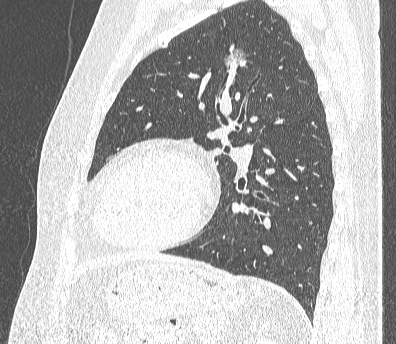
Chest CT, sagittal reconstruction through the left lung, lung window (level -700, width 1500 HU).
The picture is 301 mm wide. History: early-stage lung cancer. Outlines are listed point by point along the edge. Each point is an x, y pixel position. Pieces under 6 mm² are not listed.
Nodule in the upper left lung, surrounded by aerated lung, about 26 by 19 mm in this plane. Its outline runs through 236,47 239,47 240,49 244,49 246,51 247,62 244,64 242,69 240,70 239,77 234,78 229,77 228,75 226,77 225,75 226,68 222,65 224,61 224,55 227,55 229,51 233,51. In keeping with the known early-stage lung cancer.